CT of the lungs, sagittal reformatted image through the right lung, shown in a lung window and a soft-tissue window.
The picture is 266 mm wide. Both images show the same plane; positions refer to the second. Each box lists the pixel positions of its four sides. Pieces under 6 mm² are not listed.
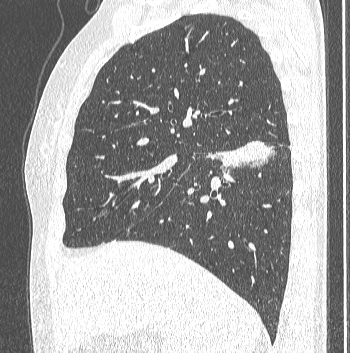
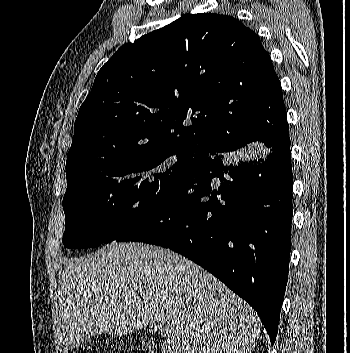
On this image: A solid mass is seen in the mid right lung, surrounded by aerated lung, posteriorly; it measures about 49 by 23 mm here. Position: left=212, top=140, right=274, bottom=174.
IMPRESSION: Concerning for primary lung cancer.